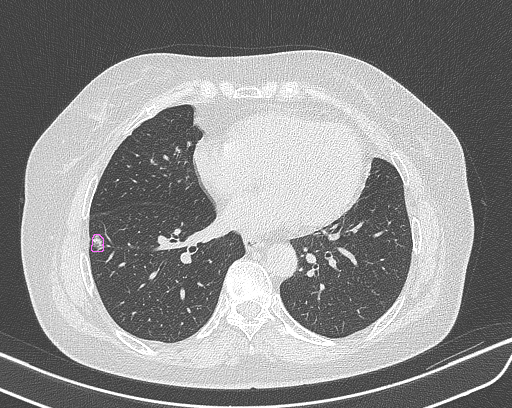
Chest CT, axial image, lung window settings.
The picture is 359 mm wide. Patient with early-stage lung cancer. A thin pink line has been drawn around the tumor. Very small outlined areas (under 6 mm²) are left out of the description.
A nodule is seen within the right lung; it measures about 12 x 10 mm here. In keeping with the known early-stage lung cancer.